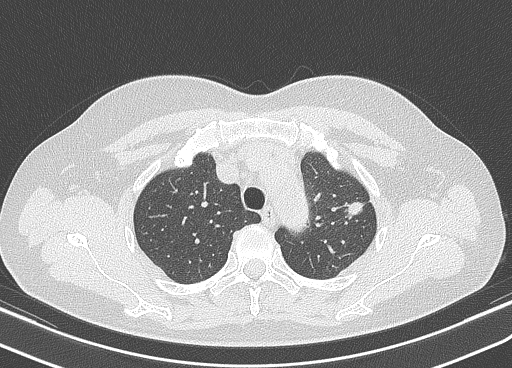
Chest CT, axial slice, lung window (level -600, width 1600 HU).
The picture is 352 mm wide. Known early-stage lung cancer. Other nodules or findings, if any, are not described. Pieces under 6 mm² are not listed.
Findings: There is a lesion in the upper left lung, surrounded by aerated lung, measuring about 1.6 x 1.1 cm on this slice. The tumor is larger on the slices below.